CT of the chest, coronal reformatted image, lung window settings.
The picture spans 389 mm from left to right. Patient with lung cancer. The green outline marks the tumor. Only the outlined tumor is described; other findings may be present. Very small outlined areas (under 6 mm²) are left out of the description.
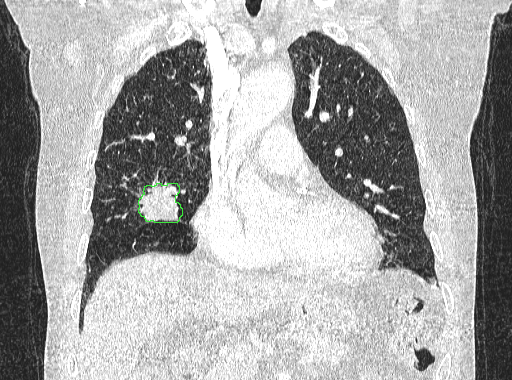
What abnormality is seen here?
Solid mass within the right lung, with aerated lung around it, about 36 x 36 mm in this plane. This is the known lung cancer.